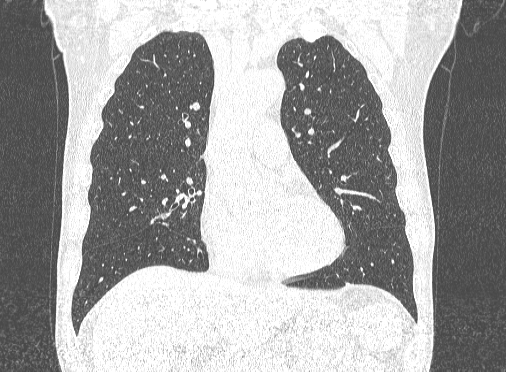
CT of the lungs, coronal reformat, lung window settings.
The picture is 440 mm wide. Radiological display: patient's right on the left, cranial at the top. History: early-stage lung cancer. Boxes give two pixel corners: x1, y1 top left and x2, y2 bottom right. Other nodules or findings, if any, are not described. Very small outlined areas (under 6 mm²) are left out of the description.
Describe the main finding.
This plane shows a nodule in the right lung, surrounded by aerated lung, about 2.0 x 1.7 cm. In keeping with the known early-stage lung cancer.
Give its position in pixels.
Its bounding box is x1=149 y1=211 x2=169 y2=225.